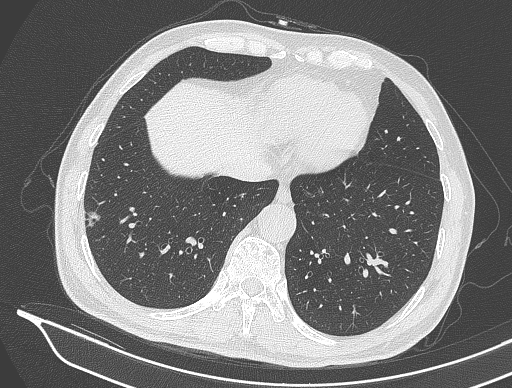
CT of the lungs, axial slice at the level of the lower lung zones, lung window (level -600, width 1600 HU).
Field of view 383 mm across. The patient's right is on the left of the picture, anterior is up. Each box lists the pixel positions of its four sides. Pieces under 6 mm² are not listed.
Findings: There is a nodule in the lower right lung, measuring about 1.3 x 1.0 cm on this slice. It lies within left=87, top=212, right=99, bottom=227.
Summary: Suspicious for primary lung cancer.